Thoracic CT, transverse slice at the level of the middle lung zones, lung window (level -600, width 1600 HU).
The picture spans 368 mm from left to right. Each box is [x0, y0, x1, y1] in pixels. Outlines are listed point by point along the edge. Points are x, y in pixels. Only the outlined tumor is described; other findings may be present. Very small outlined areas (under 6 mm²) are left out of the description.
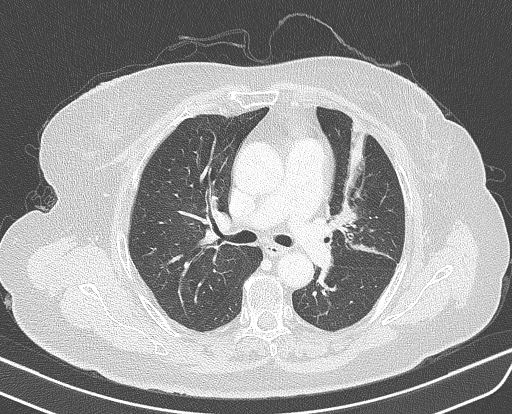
- Findings: Two separate areas of tumor are outlined on this slice. The tumor lies in the mid left lung. Part 1 measures about 16 x 13 mm. Part 2 measures about 5 x 4 mm. The tumor is larger on the slices above.
- Position: Part 1. Outline: 344,203 348,205 346,209 347,211 351,209 353,212 355,209 355,211 353,212 355,216 352,220 350,221 347,220 344,224 342,224 338,220 339,215 338,213 340,211 340,207. Part 2. Position: [353, 224, 359, 229].